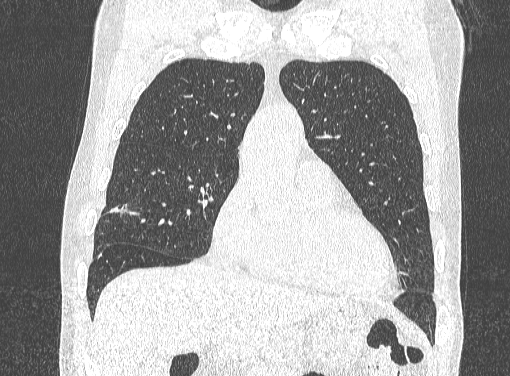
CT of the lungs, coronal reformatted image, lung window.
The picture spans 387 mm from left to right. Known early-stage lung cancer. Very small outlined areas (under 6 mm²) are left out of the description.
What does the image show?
Nodule in the right lung, surrounded by aerated lung, about 1.7 x 1.1 cm in this plane. This is the known early-stage lung cancer.